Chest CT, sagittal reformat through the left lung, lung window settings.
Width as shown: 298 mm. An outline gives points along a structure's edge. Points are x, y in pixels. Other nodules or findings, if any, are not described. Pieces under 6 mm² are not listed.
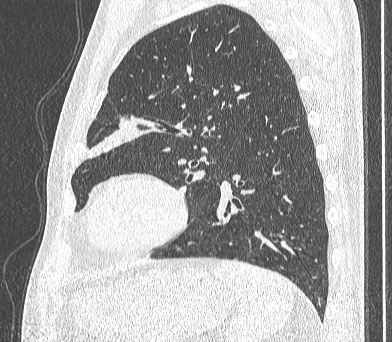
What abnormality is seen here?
There is a solid nodule within the mid left lung, with aerated lung around it, toward the front, measuring about 53 by 21 mm on this plane. Concerning for primary lung cancer.
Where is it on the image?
Its outline runs through (125, 116) (139, 117) (139, 123) (137, 125) (138, 135) (135, 140) (124, 140) (115, 148) (111, 148) (109, 152) (106, 150) (100, 157) (90, 158) (87, 161) (86, 153) (88, 149) (95, 145) (99, 140) (103, 140) (107, 134) (111, 134) (118, 127) (121, 118).